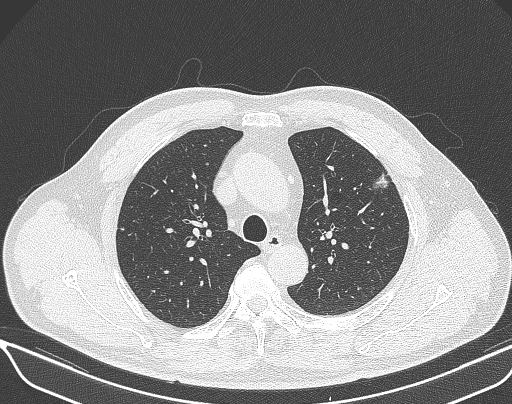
Thoracic CT, axial slice, lung window settings.
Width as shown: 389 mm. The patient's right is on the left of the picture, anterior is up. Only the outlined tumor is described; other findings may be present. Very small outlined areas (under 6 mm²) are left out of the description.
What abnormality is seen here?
This slice shows a nodule in the upper left lung, toward the front, about 15 x 14 mm. Suspicious for primary lung cancer.